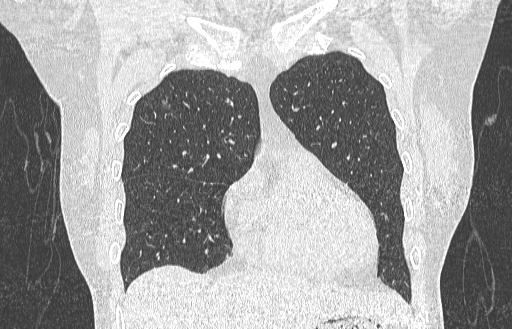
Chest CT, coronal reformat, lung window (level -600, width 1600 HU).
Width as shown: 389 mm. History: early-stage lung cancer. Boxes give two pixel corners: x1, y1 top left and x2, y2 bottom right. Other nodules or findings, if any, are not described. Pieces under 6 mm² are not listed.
Findings: There is a nodule within the right lung, with aerated lung around it, measuring about 12 x 8 mm on this plane. Its bounding box is x1=162 y1=97 x2=171 y2=111.
Impression: In keeping with the known early-stage lung cancer.